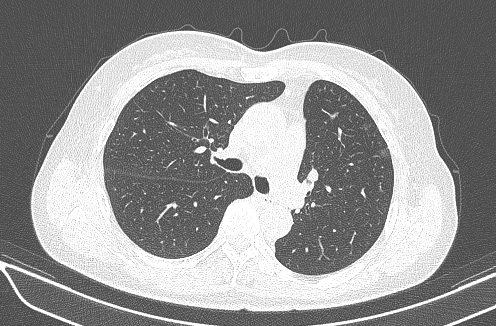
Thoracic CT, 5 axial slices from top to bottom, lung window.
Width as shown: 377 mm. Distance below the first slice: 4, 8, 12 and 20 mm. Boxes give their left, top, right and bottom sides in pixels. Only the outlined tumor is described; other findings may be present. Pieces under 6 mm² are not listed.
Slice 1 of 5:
This slice shows a nodule in the mid left lung, about 11 by 8 mm. This slice lies near the upper end of the tumor. Location on the image: left=378, top=149, right=388, bottom=160.
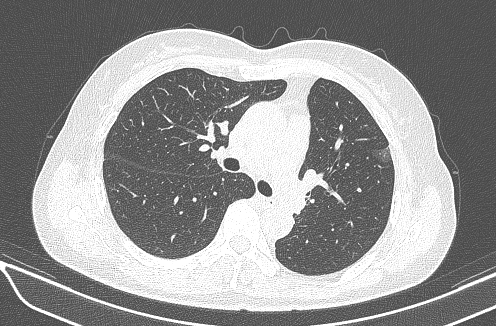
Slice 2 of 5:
The nodule measures about 16 by 14 mm here.
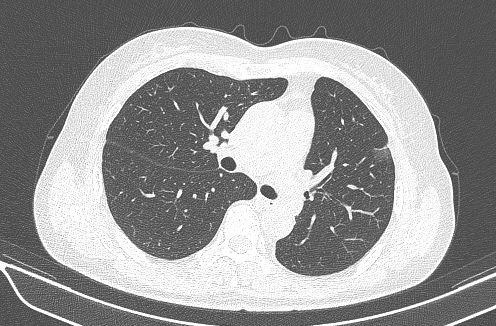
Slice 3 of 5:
At this level it is about 1.6 x 1.5 cm.
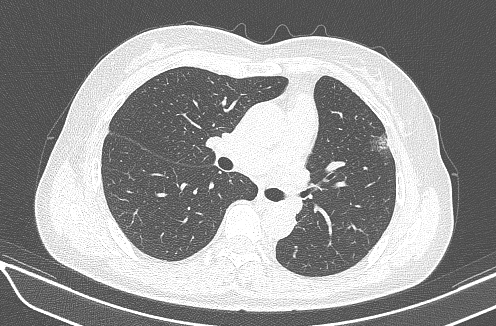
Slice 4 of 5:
It measures about 19 x 16 mm on this slice.
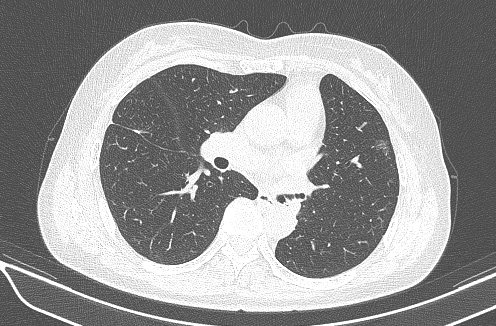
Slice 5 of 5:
This slice shows a nodule within the mid left lung, with aerated lung around it, about 1.4 x 1.0 cm. It lies within left=375, top=139, right=389, bottom=154.
Conclusion: The nodule measures 19 x 16 mm at its widest and spans 25 mm craniocaudally. Concerning for primary lung cancer.